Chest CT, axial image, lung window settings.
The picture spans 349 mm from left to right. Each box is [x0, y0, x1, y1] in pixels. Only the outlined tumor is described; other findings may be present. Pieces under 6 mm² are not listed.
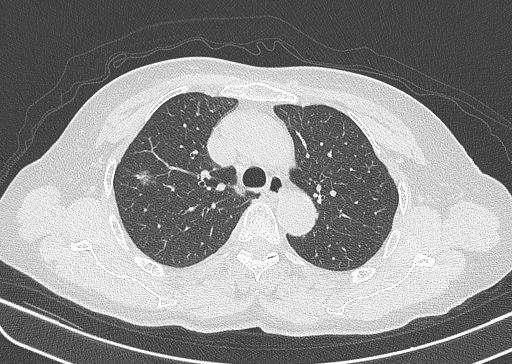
A nodule is seen in the upper right lung, surrounded by aerated lung; it measures about 1.4 x 1.3 cm here. It lies within [135, 168, 155, 185]. Primary lung cancer should be considered.